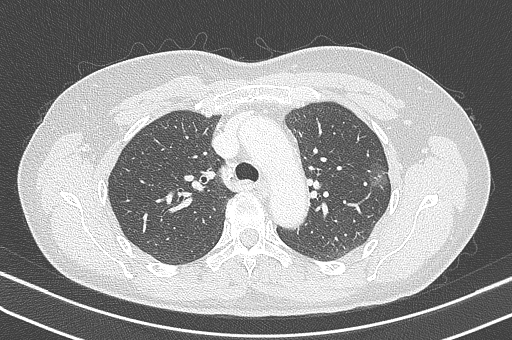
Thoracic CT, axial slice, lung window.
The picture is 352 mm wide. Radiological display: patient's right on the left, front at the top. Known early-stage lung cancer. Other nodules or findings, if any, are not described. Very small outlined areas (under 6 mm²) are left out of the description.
Description: There is a nodule within the left lung, measuring about 1.9 x 1.5 cm on this slice.
Conclusion: In keeping with the known early-stage lung cancer.